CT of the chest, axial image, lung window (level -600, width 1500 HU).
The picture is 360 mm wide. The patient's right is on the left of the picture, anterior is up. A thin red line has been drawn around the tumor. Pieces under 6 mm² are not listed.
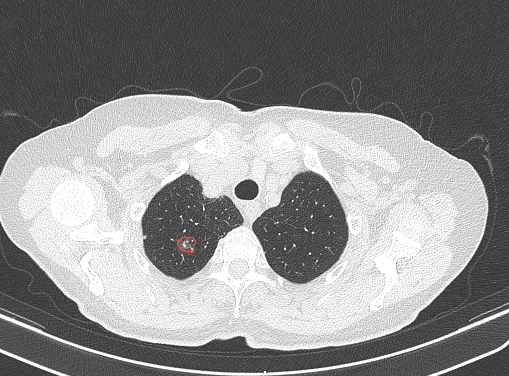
There is a nodule in the upper right lung, surrounded by aerated lung, measuring about 13 by 11 mm on this slice. Concerning for primary lung cancer.